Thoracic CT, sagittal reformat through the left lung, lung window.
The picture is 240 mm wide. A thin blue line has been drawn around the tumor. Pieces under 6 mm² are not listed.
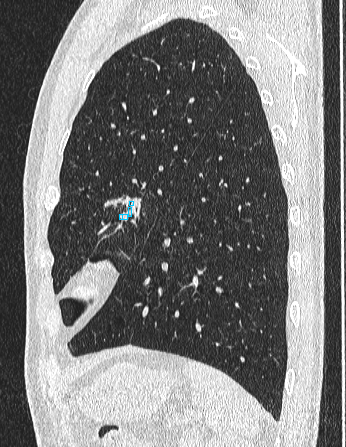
FINDINGS: The outlined tumor is cut in two separate parts on this plane. The tumor lies within the mid left lung, with aerated lung around it. Part 1 measures about 4 by 4 mm. Part 2 measures about 6 by 2 mm. This plane passes near the tumor's edge.